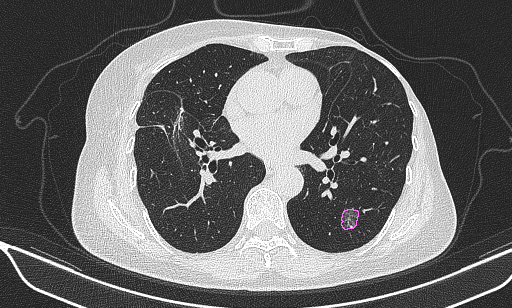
CT of the lungs, transverse slice through the upper lungs, lung window.
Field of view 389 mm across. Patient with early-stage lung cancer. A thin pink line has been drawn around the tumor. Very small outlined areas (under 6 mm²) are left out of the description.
There is a nodule within the upper left lung, with aerated lung around it, posteriorly, measuring about 16 by 13 mm on this slice. In keeping with the known early-stage lung cancer.